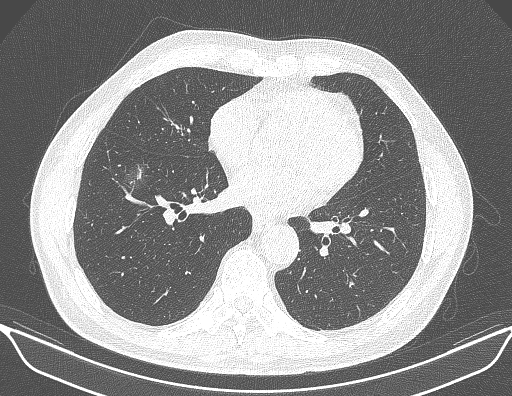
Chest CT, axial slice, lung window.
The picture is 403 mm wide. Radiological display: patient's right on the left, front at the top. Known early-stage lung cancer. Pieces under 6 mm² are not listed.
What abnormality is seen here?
There is a nodule in the right lung, surrounded by aerated lung, measuring about 23 x 19 mm on this slice. In keeping with the known early-stage lung cancer.